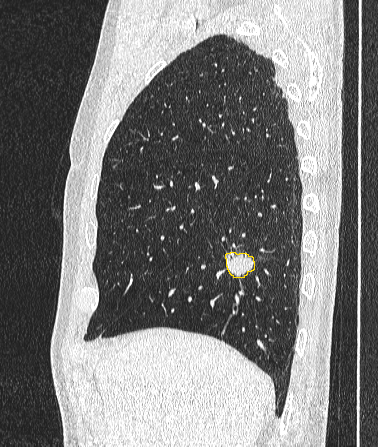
Chest CT, sagittal reformatted image of the right lung, lung window settings.
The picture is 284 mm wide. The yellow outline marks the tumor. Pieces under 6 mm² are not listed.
A solid nodule is seen in the lower right lung, surrounded by aerated lung, toward the back; it measures about 2.3 x 1.9 cm here. Suspicious for primary lung cancer.